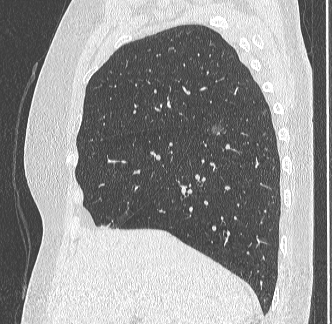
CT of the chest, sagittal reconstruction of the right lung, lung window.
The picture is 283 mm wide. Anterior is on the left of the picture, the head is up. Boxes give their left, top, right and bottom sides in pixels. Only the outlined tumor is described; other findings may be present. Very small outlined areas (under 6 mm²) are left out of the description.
{"findings": "There is a pure ground-glass nodule within the mid right lung, with aerated lung around it, toward the back, measuring about 1.1 x 1.0 cm on this plane.", "position": "Its bounding box is left=211, top=123, right=220, bottom=134.", "impression": "Concerning for primary lung cancer."}